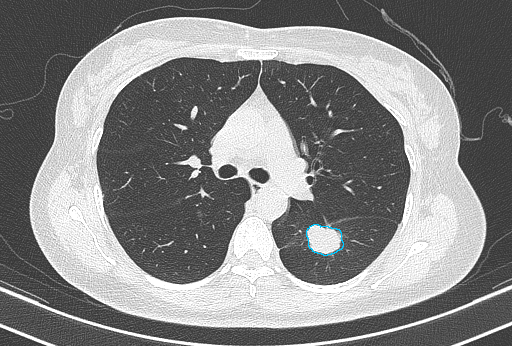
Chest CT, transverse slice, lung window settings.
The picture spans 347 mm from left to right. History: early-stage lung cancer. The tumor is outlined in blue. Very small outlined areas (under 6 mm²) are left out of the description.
Findings: This slice shows a solid nodule in the left lung, surrounded by aerated lung, toward the back, about 26 by 20 mm.
Impression: In keeping with the known early-stage lung cancer.